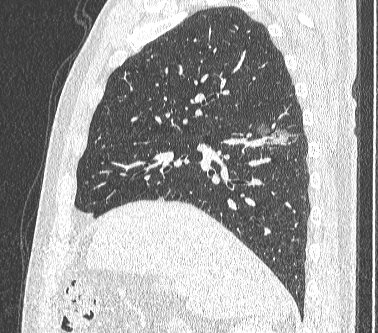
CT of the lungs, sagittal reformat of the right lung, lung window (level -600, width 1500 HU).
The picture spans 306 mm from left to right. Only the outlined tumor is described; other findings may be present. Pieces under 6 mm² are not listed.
On this image: Mass within the mid right lung, with aerated lung around it, toward the back, about 30 by 22 mm in this plane.
Conclusion: Primary lung cancer should be considered.